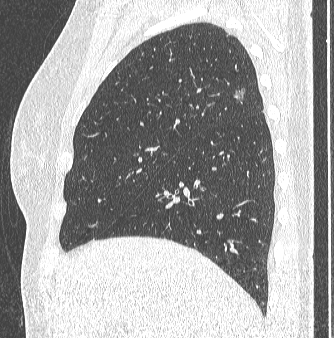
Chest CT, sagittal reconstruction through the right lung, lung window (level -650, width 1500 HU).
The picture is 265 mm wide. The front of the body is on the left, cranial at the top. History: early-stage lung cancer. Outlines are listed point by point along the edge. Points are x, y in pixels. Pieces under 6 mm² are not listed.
Description: Nodule within the right lung, with aerated lung around it, toward the back, about 16 x 12 mm in this plane. Its outline runs through 239,86 241,87 245,86 247,88 247,91 245,93 246,100 242,101 240,103 237,103 234,92 237,90 237,88.
Impression: This is the known early-stage lung cancer.